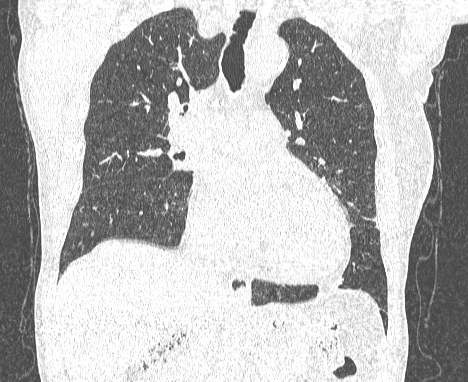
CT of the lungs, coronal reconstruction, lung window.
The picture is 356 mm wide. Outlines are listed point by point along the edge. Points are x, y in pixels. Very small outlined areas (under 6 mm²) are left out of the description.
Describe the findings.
Nodule in the left lung, about 9 by 6 mm in this plane. Only the margin of the tumor lies in this plane.
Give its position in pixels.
Its outline runs through (336, 180) (338, 182) (336, 189) (331, 189) (331, 183) (334, 183).